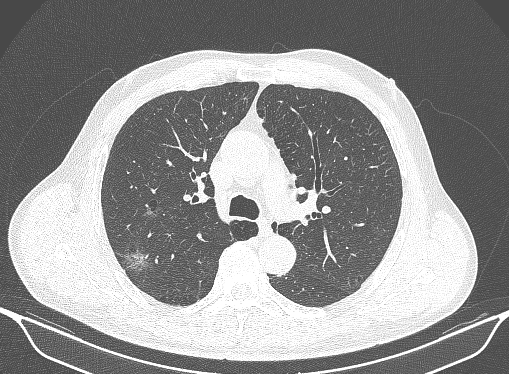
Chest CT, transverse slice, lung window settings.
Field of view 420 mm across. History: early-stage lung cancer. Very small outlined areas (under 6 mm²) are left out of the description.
- Findings: This slice shows a nodule within the right lung, with aerated lung around it, posteriorly, about 22 x 18 mm.
- Impression: In keeping with the known early-stage lung cancer.